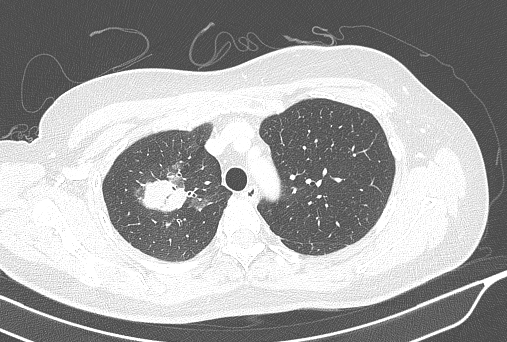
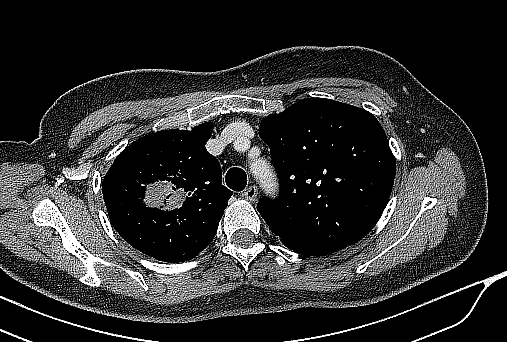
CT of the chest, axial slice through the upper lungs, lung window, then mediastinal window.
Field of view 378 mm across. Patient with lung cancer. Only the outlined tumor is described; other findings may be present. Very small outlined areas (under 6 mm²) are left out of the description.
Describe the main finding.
Mass in the upper right lung, surrounded by aerated lung, about 3.6 x 2.8 cm in this plane. In keeping with the known lung cancer.
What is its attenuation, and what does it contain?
It has a median CT number of about 35 HU.